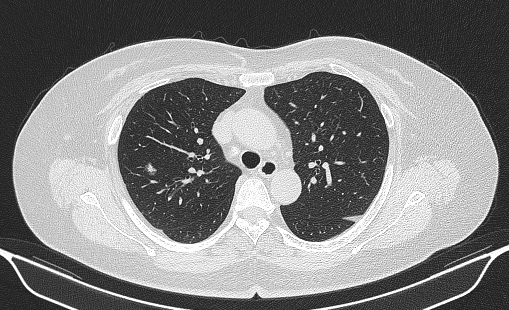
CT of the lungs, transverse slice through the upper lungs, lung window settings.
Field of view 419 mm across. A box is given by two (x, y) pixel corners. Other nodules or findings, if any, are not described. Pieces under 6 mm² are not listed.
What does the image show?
Nodule in the upper right lung, surrounded by aerated lung, about 12 x 9 mm in this plane. Suspicious for primary lung cancer.
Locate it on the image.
It lies within (145, 163)-(156, 175).